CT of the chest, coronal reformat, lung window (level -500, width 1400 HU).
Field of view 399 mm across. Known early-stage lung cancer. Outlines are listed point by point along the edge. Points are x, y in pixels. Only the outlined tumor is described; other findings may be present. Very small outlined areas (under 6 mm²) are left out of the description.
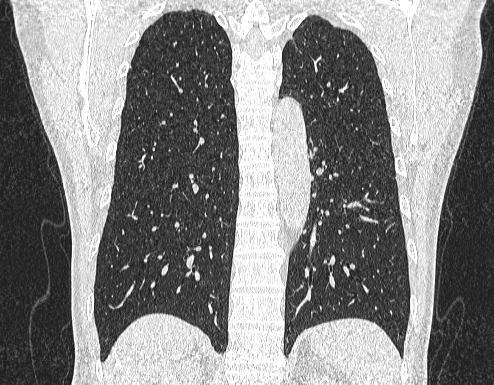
Findings: A nodule is seen within the upper left lung, with aerated lung around it; it measures about 10 x 5 mm here. This plane passes near the tumor's edge. Outline: 296,37 299,38 298,45 300,46 300,48 297,45 297,43 294,41 294,38.